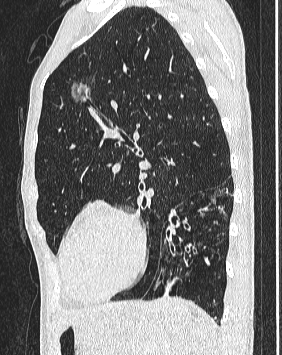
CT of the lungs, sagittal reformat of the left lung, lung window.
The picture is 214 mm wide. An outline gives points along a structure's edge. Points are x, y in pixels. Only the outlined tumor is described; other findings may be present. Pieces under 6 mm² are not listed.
Findings: A nodule is seen in the upper left lung, surrounded by aerated lung, toward the front; it measures about 2.5 x 1.8 cm here. Its edge follows (82, 74) (87, 75) (92, 74) (96, 78) (96, 81) (89, 88) (90, 95) (87, 99) (83, 100) (82, 102) (79, 99) (73, 99) (73, 97) (68, 92) (68, 88) (71, 86) (71, 83) (73, 82) (76, 83) (79, 76).
IMPRESSION: Suspicious for primary lung cancer.